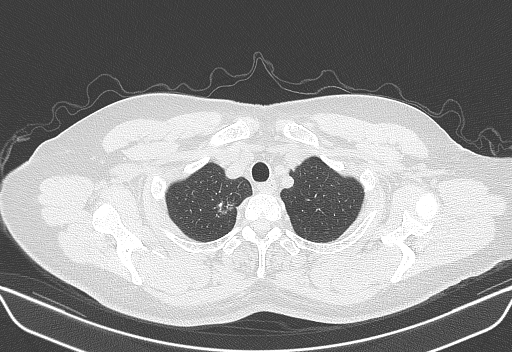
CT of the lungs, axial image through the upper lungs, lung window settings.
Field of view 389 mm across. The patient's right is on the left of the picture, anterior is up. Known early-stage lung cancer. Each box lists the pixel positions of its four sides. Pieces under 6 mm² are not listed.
The outlined tumor is cut in two separate parts on this slice. The tumor lies within the upper right lung. Part 1 measures about 8 by 6 mm. Part 2 measures about 5 x 2 mm. The tumor is larger on the slices below. Part 1. Position: left=219, top=200, right=225, bottom=209. Part 2. Position: left=229, top=200, right=231, bottom=205.